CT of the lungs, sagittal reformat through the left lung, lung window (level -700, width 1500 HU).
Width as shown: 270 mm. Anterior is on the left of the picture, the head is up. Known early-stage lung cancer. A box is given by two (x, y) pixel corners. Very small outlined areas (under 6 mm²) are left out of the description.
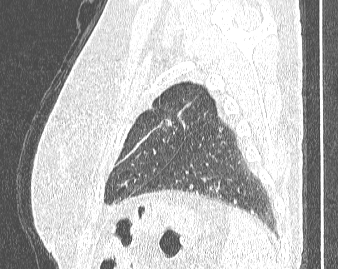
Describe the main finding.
The outlined tumor is cut in two separate parts on this plane. The tumor lies within the mid left lung, with aerated lung around it. Part 1 measures about 6 by 6 mm. Part 2 measures about 5 by 4 mm. This plane passes near the tumor's edge.
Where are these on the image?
Part 1. It lies within (166, 118)-(171, 123). Part 2. Its bounding box is (158, 124)-(161, 129).